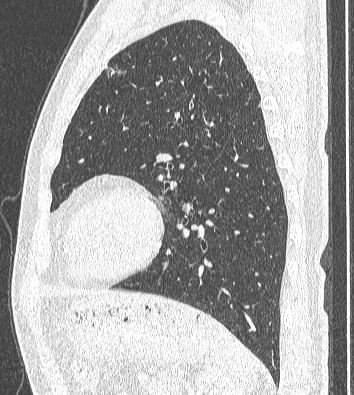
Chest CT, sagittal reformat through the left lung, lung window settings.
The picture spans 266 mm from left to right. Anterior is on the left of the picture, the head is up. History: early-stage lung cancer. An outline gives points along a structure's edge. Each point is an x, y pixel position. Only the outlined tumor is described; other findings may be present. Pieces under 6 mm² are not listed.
Nodule in the upper left lung, surrounded by aerated lung, toward the front, about 16 by 10 mm in this plane. Outline: 115,67 125,68 126,74 125,76 119,76 116,80 111,80 107,76 107,71 110,71 111,68. In keeping with the known early-stage lung cancer.